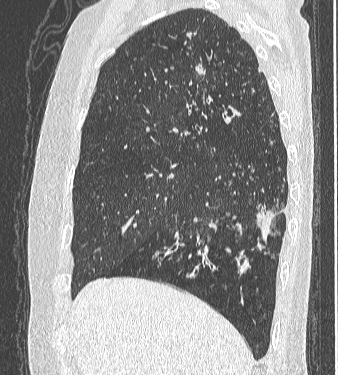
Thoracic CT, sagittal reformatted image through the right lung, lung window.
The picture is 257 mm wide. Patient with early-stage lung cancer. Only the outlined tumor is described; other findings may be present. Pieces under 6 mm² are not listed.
Findings: Nodule within the lower right lung, with aerated lung around it, posteriorly, about 2.3 x 1.8 cm in this plane.
Impression: In keeping with the known early-stage lung cancer.